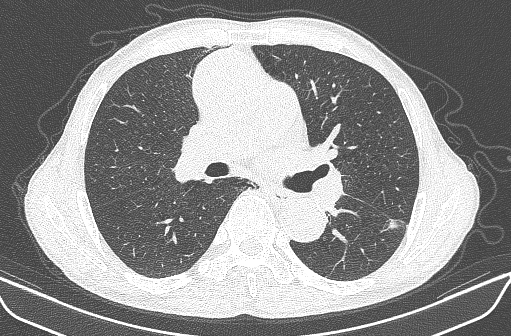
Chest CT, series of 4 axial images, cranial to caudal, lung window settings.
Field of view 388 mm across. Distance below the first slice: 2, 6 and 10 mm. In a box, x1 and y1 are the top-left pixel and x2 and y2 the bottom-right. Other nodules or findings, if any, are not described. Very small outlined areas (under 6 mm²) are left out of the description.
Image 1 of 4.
Nodule within the mid left lung, with aerated lung around it, posteriorly, about 12 x 9 mm in this plane. It lies within x1=385 y1=219 x2=399 y2=229.
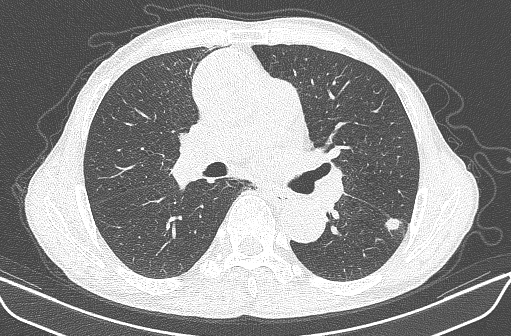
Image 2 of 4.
At this level it is about 13 x 11 mm. It lies within x1=385 y1=217 x2=400 y2=230.
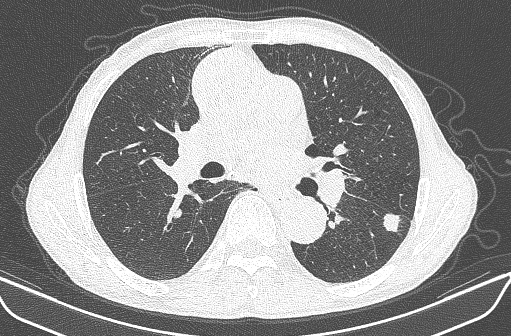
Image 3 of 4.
It measures about 1.7 x 1.4 cm on this slice.
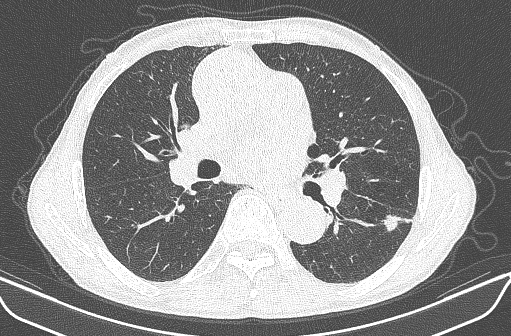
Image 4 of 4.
At this level it is about 16 by 14 mm.
IMPRESSION: The solid nodule measures 17 by 14 mm at its widest and spans 17 mm craniocaudally. Suspicious for primary lung cancer.